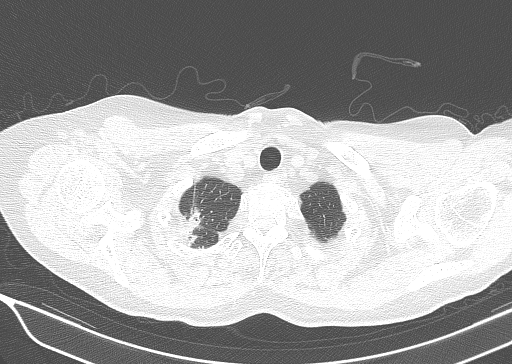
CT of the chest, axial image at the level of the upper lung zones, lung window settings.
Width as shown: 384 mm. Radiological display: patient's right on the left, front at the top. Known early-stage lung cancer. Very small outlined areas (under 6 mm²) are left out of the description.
This slice shows a lesion within the upper right lung, about 28 x 18 mm. In keeping with the known early-stage lung cancer.